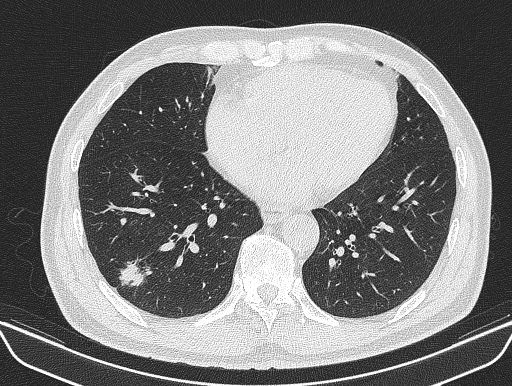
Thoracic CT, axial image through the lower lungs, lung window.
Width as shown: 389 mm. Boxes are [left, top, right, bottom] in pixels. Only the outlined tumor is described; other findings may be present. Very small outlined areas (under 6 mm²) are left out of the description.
Findings: The outlined tumor is cut in two separate parts on this slice. The tumor lies in the lower right lung, surrounded by aerated lung, posteriorly. Part 1 measures about 2.8 x 2.0 cm. Part 2 measures about 12 x 7 mm. Part 1. Location on the image: [119, 263, 152, 287]. Part 2. Position: [137, 254, 152, 261].
Conclusion: Concerning for primary lung cancer.